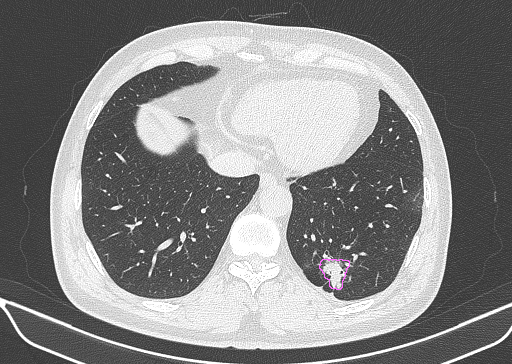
CT of the lungs, axial image through the lower lungs, lung window (level -600, width 1500 HU).
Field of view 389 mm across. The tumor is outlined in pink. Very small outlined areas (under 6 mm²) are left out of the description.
On this image: This slice shows a solid nodule within the lower left lung, with aerated lung around it, posteriorly, about 25 x 21 mm.
IMPRESSION: Suspicious for primary lung cancer.